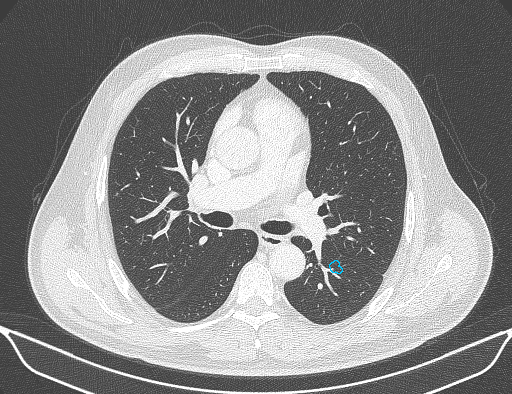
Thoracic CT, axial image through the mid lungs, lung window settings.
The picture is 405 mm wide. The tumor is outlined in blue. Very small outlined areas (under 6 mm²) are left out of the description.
On this image: There is a nodule within the mid left lung, with aerated lung around it, toward the back, measuring about 10 by 9 mm on this slice.
Summary: Primary lung cancer should be considered.